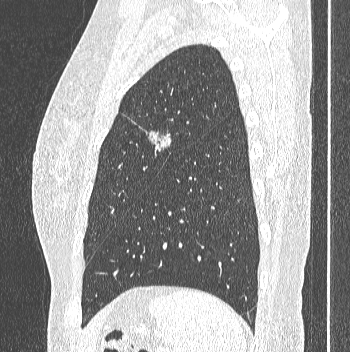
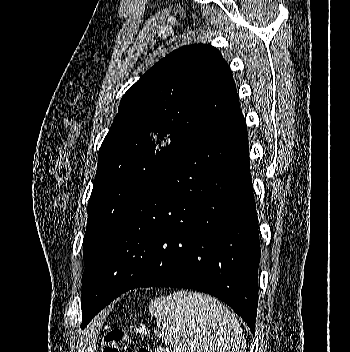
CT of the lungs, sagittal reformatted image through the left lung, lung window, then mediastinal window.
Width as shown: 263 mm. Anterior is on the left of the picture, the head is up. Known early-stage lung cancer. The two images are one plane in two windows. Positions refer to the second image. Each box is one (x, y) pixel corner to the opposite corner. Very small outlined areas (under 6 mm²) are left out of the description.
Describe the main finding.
This plane shows a solid nodule in the mid left lung, surrounded by aerated lung, about 19 x 17 mm. In keeping with the known early-stage lung cancer.
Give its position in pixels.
Position: (149, 128) to (171, 151).